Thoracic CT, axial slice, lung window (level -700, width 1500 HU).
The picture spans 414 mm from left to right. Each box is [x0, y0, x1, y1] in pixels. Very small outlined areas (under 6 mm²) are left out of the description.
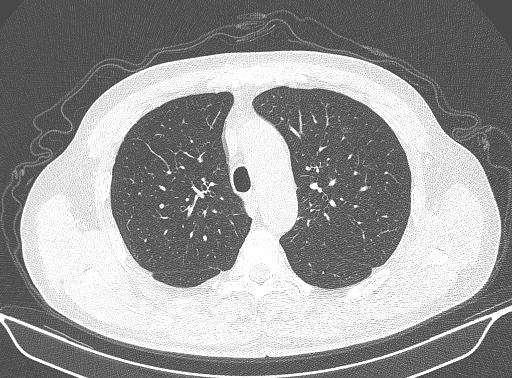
FINDINGS: A nodule is seen in the upper left lung, surrounded by aerated lung, toward the front; it measures about 10 x 5 mm here. This slice lies near the lower end of the tumor. Its bounding box is [342, 124, 347, 135].